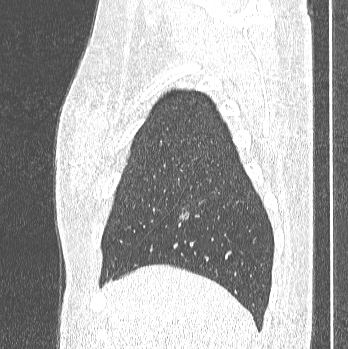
CT of the chest, sagittal reformatted image of the right lung, lung window (level -700, width 1500 HU).
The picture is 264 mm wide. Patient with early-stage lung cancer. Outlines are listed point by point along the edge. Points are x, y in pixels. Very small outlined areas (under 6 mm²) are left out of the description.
{"findings": "There is a nodule in the lower right lung, surrounded by aerated lung, measuring about 13 x 9 mm on this plane.", "position": "Its outline runs through 183,209 187,209 190,217 189,219 186,219 183,223 180,223 179,215.", "impression": "This is the known early-stage lung cancer."}